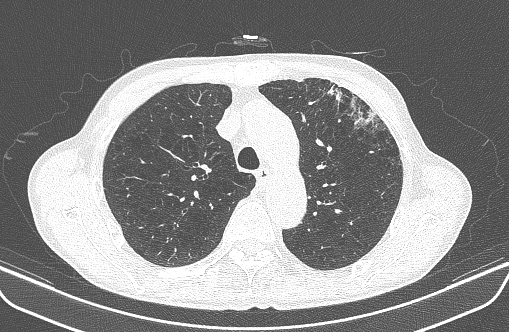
CT of the lungs, axial slice, lung window (level -700, width 1500 HU).
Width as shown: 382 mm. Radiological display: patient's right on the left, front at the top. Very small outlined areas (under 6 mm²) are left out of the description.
- Findings: There is a mass in the upper left lung, toward the front, measuring about 58 by 22 mm on this slice.
- Impression: Primary lung cancer should be considered.